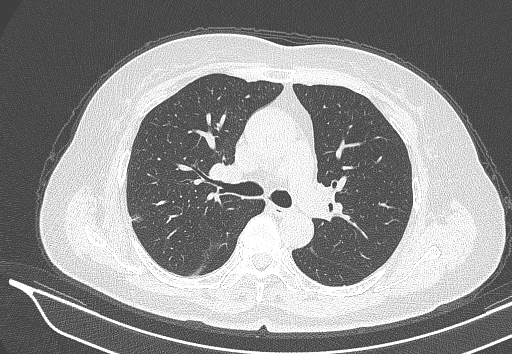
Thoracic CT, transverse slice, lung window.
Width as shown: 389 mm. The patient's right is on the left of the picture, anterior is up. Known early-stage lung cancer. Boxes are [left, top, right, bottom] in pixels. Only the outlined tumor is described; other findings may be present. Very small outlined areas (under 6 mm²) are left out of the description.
Description: There is a nodule in the right lung, surrounded by aerated lung, measuring about 10 by 8 mm on this slice. This slice lies near the upper end of the tumor. Position: [132, 213, 144, 223].